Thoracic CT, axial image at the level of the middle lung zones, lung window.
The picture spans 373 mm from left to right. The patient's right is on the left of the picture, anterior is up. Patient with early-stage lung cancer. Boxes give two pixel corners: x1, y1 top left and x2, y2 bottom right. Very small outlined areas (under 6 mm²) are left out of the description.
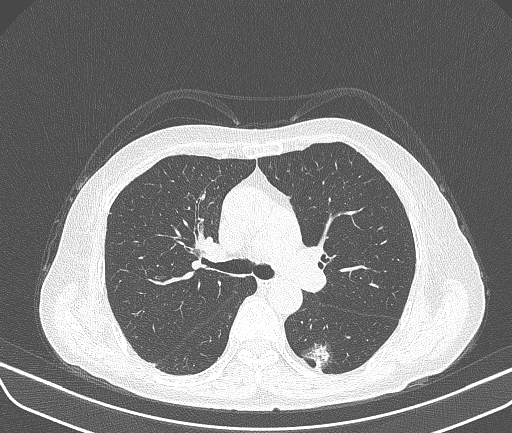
Nodule within the mid left lung, toward the back, about 2.2 x 2.0 cm in this plane. It lies within x1=302 y1=343 x2=331 y2=369. In keeping with the known early-stage lung cancer.